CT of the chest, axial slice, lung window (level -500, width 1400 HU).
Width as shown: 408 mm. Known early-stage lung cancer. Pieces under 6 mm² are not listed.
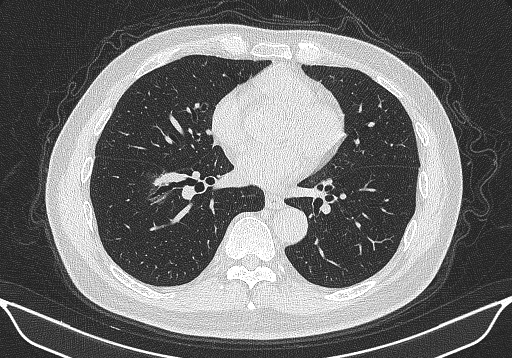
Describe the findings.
There is a nodule within the right lung, with aerated lung around it, measuring about 2.7 x 2.1 cm on this slice. In keeping with the known early-stage lung cancer.